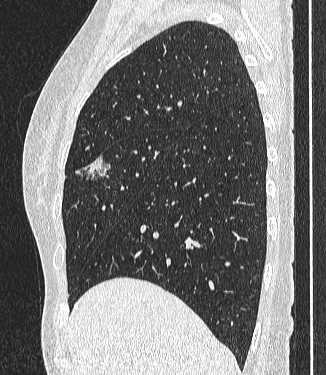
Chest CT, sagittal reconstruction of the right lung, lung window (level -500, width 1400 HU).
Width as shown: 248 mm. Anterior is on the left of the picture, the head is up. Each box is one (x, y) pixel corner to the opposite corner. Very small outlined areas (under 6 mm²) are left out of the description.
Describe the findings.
There is a lesion in the mid right lung, surrounded by aerated lung, toward the front, measuring about 28 by 20 mm on this plane. Concerning for primary lung cancer.
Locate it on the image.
Location on the image: (75, 155) to (109, 181).